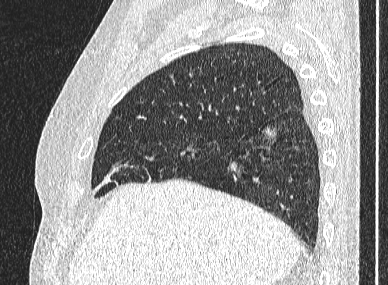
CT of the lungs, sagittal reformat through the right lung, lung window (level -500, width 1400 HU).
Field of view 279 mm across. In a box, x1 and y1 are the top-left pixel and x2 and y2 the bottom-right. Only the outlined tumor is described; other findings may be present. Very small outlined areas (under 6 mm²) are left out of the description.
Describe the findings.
There is a nodule in the mid right lung, surrounded by aerated lung, posteriorly, measuring about 11 x 6 mm on this plane. This plane passes near the tumor's edge.
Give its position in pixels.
It lies within x1=263 y1=129 x2=275 y2=138.